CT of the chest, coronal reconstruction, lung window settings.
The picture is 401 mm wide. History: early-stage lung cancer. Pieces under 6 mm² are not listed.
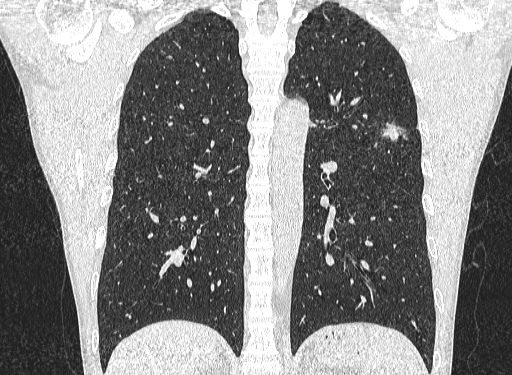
There is a nodule in the left lung, surrounded by aerated lung, measuring about 2.0 x 1.5 cm on this plane. This is the known early-stage lung cancer.